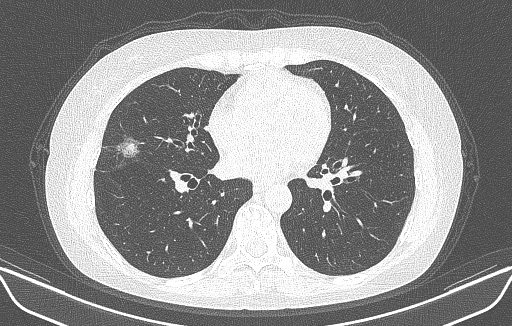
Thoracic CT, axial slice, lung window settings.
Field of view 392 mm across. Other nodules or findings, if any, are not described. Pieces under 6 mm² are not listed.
FINDINGS: This slice shows a nodule in the right lung, surrounded by aerated lung, about 2.0 x 1.9 cm.
Summary: Primary lung cancer should be considered.